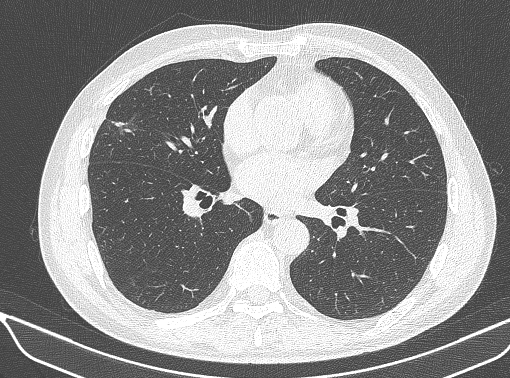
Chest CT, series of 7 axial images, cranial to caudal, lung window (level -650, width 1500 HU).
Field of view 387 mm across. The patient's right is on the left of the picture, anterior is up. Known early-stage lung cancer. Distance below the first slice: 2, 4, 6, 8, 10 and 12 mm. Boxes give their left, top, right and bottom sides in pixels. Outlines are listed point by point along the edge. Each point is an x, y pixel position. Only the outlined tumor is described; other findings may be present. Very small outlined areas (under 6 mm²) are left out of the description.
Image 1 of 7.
This slice shows a nodule in the right lung, surrounded by aerated lung, toward the front, about 9 by 5 mm. The tumor is larger on the slices below. Its bounding box is left=112, top=120, right=123, bottom=125.
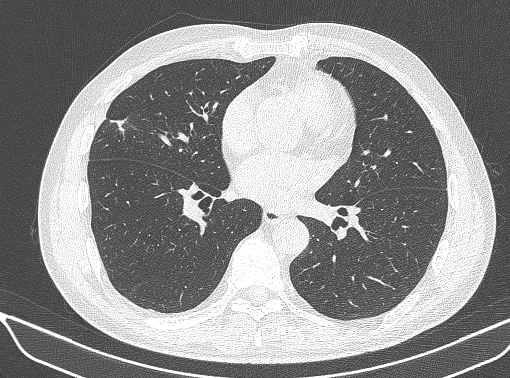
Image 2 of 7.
At this level it is about 15 by 8 mm. It lies within left=109, top=116, right=128, bottom=126.
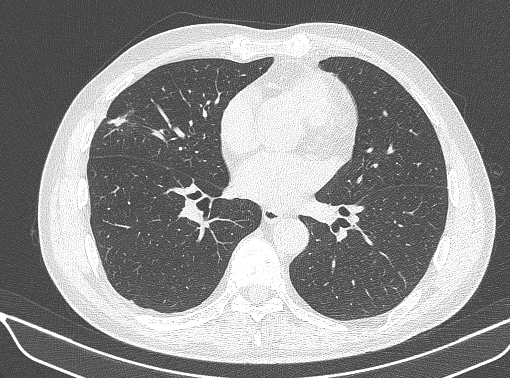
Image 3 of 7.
The solid nodule measures about 17 by 14 mm here. Location on the image: left=108, top=108, right=129, bottom=125.
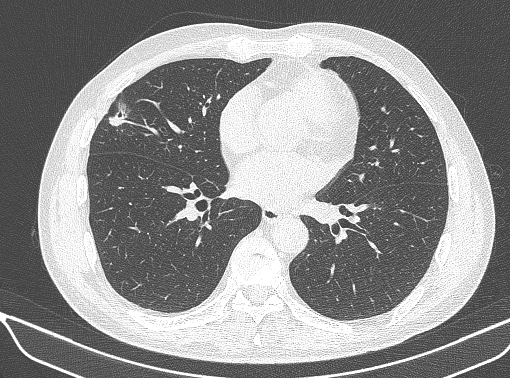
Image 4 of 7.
At this level it is about 18 x 15 mm. Position: left=108, top=107, right=130, bottom=125.
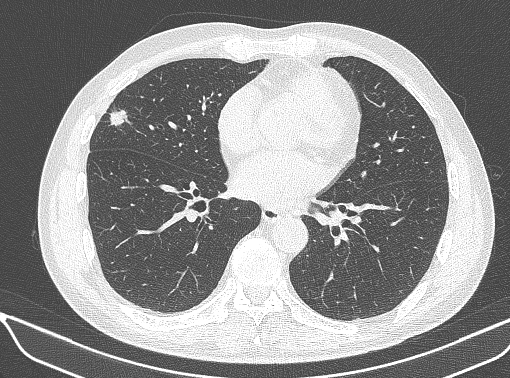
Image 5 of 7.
It measures about 17 by 15 mm on this slice. Its bounding box is left=108, top=108, right=129, bottom=126.
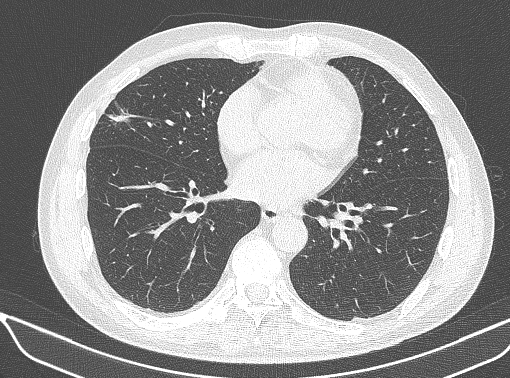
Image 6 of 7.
It measures about 1.8 x 1.5 cm on this slice. Position: left=107, top=107, right=130, bottom=125.
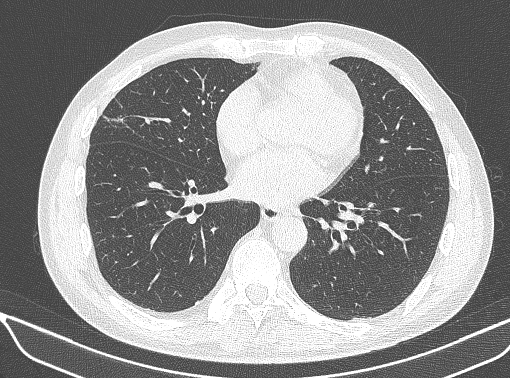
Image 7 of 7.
The nodule measures about 17 x 10 mm here. Its edge follows (119, 108) (123, 109) (125, 113) (129, 116) (129, 118) (126, 121) (123, 119) (112, 120) (108, 117) (110, 114) (119, 116) (120, 114) (117, 111).
Conclusion: The solid nodule measures 1.7 x 1.5 cm at its widest and spans 13 mm craniocaudally. In keeping with the known early-stage lung cancer.